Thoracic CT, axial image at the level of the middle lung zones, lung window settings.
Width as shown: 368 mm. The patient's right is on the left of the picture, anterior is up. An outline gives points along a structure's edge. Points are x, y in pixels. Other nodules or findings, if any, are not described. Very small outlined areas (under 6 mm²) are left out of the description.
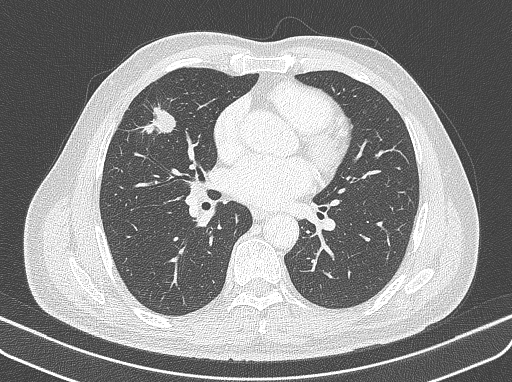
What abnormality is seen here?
Solid nodule in the mid right lung, surrounded by aerated lung, anteriorly, about 24 by 22 mm in this plane. Concerning for primary lung cancer.
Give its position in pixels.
Outline: 156,106 159,107 161,110 171,112 175,118 175,126 173,130 169,131 168,133 164,132 163,135 159,135 158,133 148,134 145,131 146,124 154,121 154,117 156,116 154,115 153,109.